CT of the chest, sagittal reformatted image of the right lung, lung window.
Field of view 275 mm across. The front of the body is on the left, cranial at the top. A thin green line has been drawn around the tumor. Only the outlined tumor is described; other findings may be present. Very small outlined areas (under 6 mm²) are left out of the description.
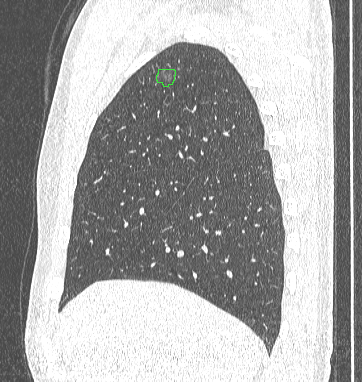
{"findings": "There is a ground-glass nodule in the upper right lung, surrounded by aerated lung, measuring about 1.5 x 1.4 cm on this plane.", "impression": "Concerning for primary lung cancer."}